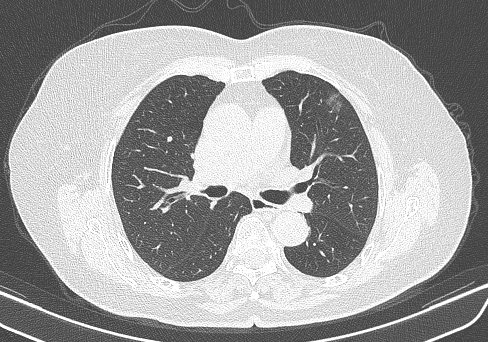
CT of the lungs, axial image, lung window.
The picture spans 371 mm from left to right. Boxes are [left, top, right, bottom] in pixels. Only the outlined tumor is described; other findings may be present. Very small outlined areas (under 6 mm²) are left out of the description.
Findings: Nodule in the mid left lung, surrounded by aerated lung, anteriorly, about 1.7 x 1.6 cm in this plane. Position: [323, 96, 343, 115].
IMPRESSION: Suspicious for primary lung cancer.